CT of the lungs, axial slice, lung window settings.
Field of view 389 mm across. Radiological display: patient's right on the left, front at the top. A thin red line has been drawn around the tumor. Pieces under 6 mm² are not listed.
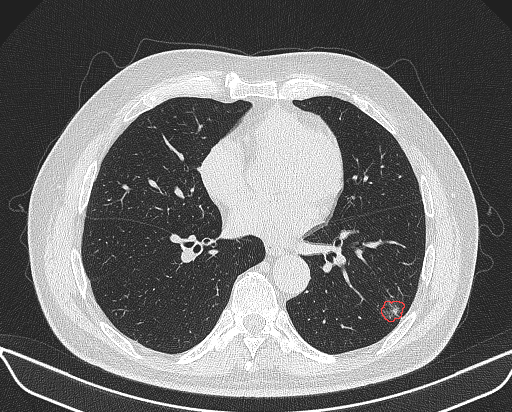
On this image: A nodule is seen in the left lung, surrounded by aerated lung, posteriorly; it measures about 1.8 x 1.5 cm here.
Impression: Primary lung cancer should be considered.